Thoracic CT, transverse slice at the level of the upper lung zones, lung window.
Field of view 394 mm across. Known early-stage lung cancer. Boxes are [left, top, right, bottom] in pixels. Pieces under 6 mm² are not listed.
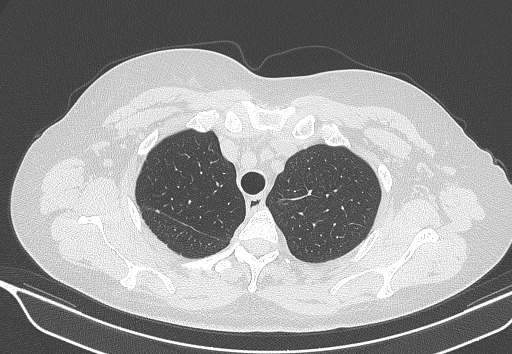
Nodule within the upper left lung, about 7 x 6 mm in this plane. The tumor is larger on the slices below. Its bounding box is [291, 196, 299, 204].